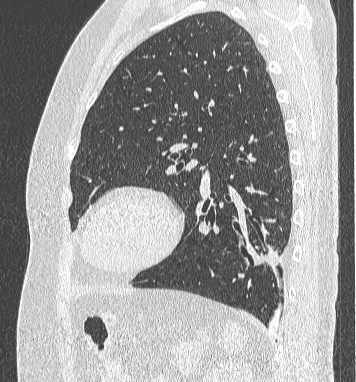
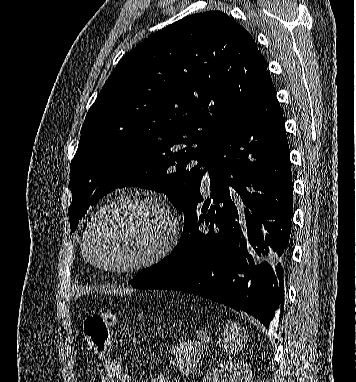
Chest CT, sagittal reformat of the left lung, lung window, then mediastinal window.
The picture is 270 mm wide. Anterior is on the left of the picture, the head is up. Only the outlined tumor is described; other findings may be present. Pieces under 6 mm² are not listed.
FINDINGS: This plane shows a solid nodule within the lower left lung, toward the back, about 21 x 16 mm.
Summary: Primary lung cancer should be considered.